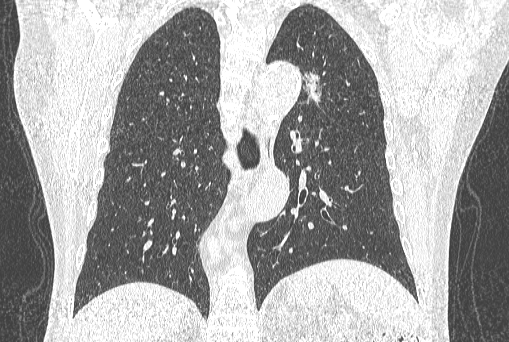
Thoracic CT, coronal reformat, lung window.
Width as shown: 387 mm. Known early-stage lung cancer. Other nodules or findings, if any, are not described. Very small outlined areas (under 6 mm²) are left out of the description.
Findings: Nodule in the upper left lung, about 27 x 18 mm in this plane.
Impression: This is the known early-stage lung cancer.